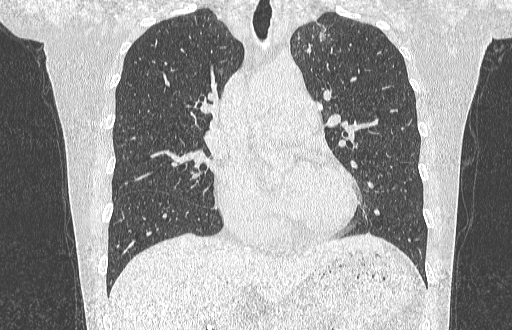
Thoracic CT, coronal reconstruction, lung window.
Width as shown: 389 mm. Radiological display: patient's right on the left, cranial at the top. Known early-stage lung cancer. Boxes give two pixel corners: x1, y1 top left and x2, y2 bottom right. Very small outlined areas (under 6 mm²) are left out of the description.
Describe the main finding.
This plane shows a lesion within the upper left lung, with aerated lung around it, about 7 x 3 mm. This plane passes near the tumor's edge.
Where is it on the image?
Location on the image: x1=321 y1=33 x2=324 y2=41.